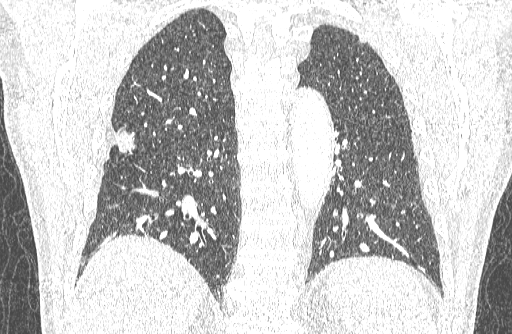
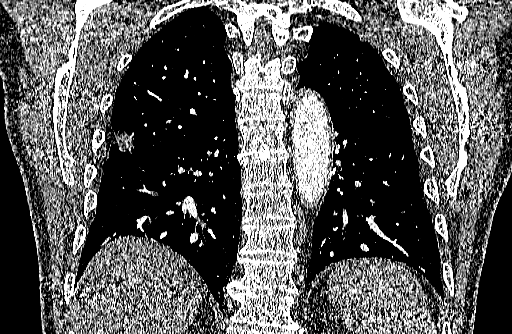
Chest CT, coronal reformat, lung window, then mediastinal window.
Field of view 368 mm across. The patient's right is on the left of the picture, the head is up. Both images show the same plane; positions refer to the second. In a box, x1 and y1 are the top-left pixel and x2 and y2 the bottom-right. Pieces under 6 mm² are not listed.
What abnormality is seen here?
There is a solid nodule within the mid right lung, measuring about 21 x 16 mm on this plane. Concerning for primary lung cancer.
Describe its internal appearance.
It has a median density of about 15 HU.
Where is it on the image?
Location on the image: x1=114 y1=128 x2=134 y2=153.